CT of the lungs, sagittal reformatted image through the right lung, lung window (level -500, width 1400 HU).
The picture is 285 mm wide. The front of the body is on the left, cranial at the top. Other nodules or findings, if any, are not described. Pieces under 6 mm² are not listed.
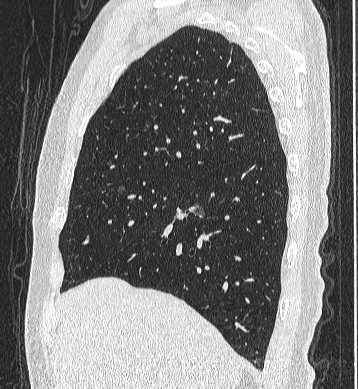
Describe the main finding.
There is a nodule within the right lung, with aerated lung around it, measuring about 28 by 19 mm on this plane. Primary lung cancer should be considered.